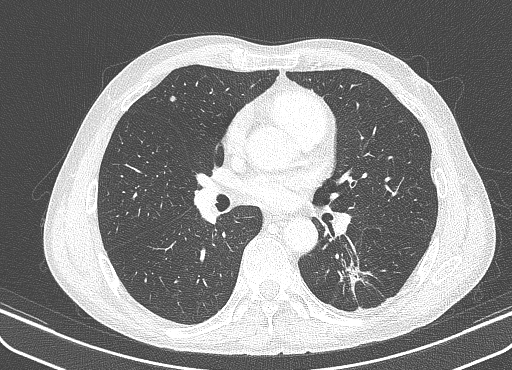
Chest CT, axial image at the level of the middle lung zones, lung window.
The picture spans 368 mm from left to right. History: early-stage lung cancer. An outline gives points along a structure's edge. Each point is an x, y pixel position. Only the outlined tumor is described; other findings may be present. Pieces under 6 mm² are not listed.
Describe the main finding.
There is a nodule in the mid left lung, toward the back, measuring about 12 by 10 mm on this slice. This slice lies near the upper end of the tumor.
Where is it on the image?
Its outline runs through 356,268 359,270 357,274 358,279 356,281 353,281 349,278 347,279 345,275 347,273 349,274 350,270 354,270.